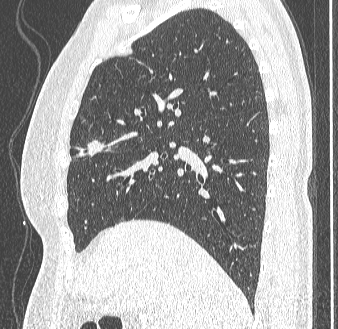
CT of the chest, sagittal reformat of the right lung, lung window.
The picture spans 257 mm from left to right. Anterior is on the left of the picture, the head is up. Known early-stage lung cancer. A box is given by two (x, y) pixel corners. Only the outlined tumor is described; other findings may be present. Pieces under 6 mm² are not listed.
This plane shows a solid nodule within the mid right lung, with aerated lung around it, anteriorly, about 19 x 13 mm. Position: (85, 140)-(109, 157). This is the known early-stage lung cancer.